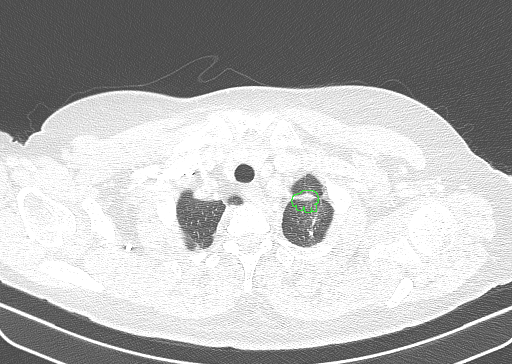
Chest CT, axial slice at the level of the upper lung zones, lung window settings.
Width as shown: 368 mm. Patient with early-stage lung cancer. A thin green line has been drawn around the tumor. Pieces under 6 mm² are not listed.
This slice shows a lesion within the upper left lung, about 1.9 x 1.7 cm. This slice lies near the upper end of the tumor.